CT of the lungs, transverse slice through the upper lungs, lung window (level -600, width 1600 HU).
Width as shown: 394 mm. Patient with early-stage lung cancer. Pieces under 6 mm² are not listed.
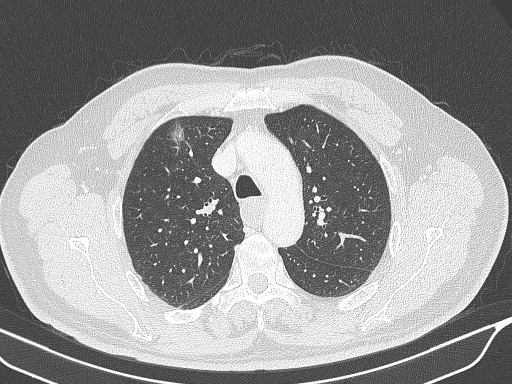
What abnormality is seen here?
This slice shows a nodule in the upper right lung, surrounded by aerated lung, toward the front, about 18 x 12 mm. In keeping with the known early-stage lung cancer.